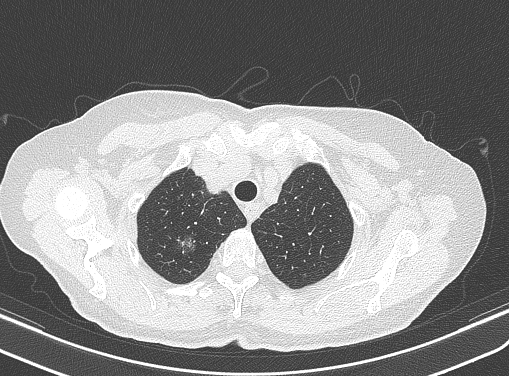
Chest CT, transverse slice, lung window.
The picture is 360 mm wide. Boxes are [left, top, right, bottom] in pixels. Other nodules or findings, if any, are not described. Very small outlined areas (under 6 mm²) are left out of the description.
- Findings: There is a nodule within the upper right lung, with aerated lung around it, measuring about 14 by 12 mm on this slice.
- Position: It lies within [180, 235, 195, 252].
- Impression: Concerning for primary lung cancer.